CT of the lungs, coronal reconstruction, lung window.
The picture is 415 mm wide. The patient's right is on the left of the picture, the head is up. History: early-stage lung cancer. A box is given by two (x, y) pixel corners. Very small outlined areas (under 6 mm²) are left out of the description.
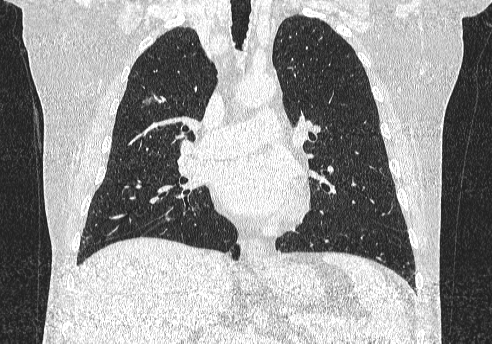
A nodule is seen in the right lung, surrounded by aerated lung; it measures about 17 by 11 mm here. Its bounding box is (143, 94)-(161, 106). In keeping with the known early-stage lung cancer.